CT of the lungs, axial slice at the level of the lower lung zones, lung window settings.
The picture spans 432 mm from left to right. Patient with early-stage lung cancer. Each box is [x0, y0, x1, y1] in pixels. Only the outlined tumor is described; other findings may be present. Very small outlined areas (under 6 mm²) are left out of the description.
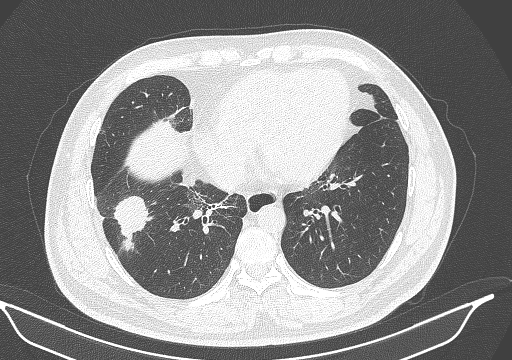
On this image: This slice shows a solid mass in the lower right lung, surrounded by aerated lung, about 36 x 31 mm. Its bounding box is [114, 195, 147, 236].
Impression: This is the known early-stage lung cancer.